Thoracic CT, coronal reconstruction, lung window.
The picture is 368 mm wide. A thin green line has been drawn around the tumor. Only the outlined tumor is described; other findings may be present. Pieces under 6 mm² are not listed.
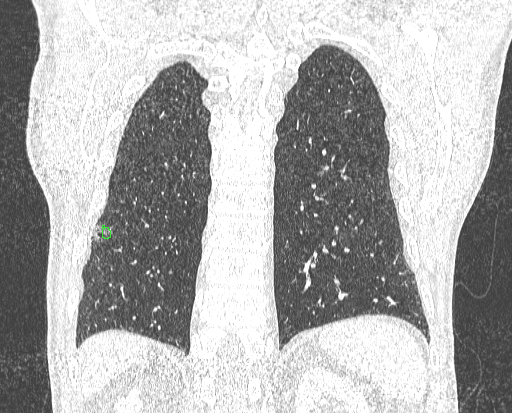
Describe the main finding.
A nodule is seen in the lower right lung, surrounded by aerated lung; it measures about 8 by 6 mm here. Only the margin of the tumor lies in this plane.